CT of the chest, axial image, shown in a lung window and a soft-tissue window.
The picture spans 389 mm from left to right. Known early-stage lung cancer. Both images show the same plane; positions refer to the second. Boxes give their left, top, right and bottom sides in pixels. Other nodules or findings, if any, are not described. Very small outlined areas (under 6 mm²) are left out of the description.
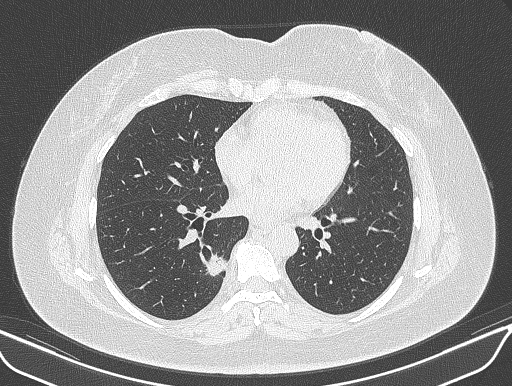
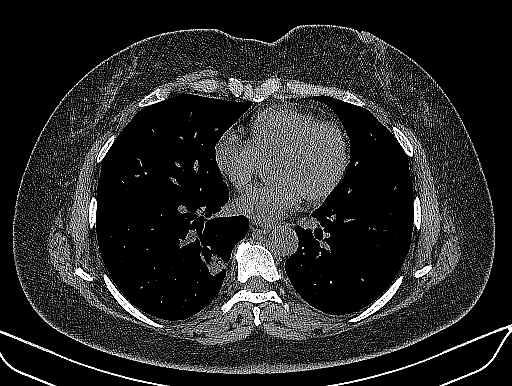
On this image: A solid nodule is seen in the right lung, toward the back; it measures about 18 by 18 mm here. Its bounding box is left=205, top=254, right=227, bottom=276.
IMPRESSION: This is the known early-stage lung cancer.